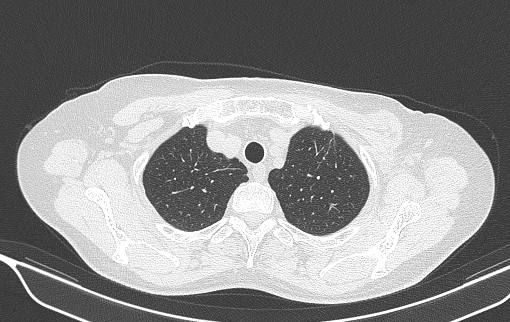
Thoracic CT, series of 6 axial images, cranial to caudal, lung window.
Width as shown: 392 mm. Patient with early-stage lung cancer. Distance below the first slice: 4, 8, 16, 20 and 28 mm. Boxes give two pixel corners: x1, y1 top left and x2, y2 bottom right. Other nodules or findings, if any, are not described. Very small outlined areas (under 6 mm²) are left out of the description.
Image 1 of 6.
This slice shows a nodule within the upper left lung, with aerated lung around it, anteriorly, about 8 x 6 mm. The tumor is larger on the slices below. Position: x1=326 y1=139 x2=334 y2=147.
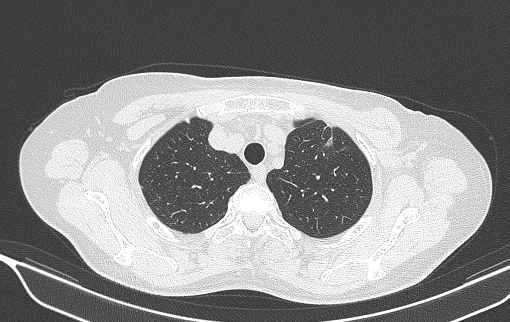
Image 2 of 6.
At this level it is about 11 by 9 mm. The tumor is larger on the slices below. Its bounding box is x1=322 y1=138 x2=334 y2=150.
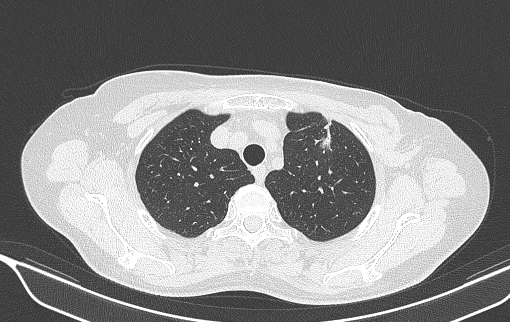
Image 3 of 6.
It measures about 2.2 x 1.5 cm on this slice.
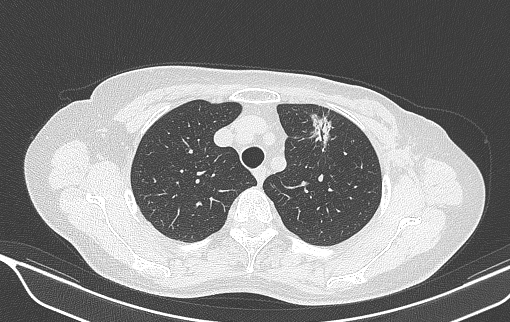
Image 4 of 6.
It measures about 29 x 20 mm on this slice.
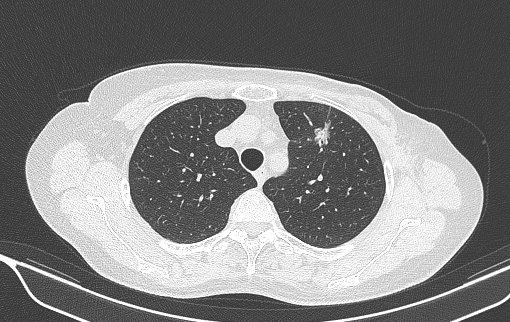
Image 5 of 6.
The outlined tumor is cut in three separate parts on this slice. The tumor lies within the upper left lung, with aerated lung around it, anteriorly. Part 1 measures about 2.3 x 1.4 cm. Part 2 measures about 8 x 7 mm. Part 3 measures about 4 by 3 mm. Part 1. Its bounding box is x1=313 y1=121 x2=331 y2=149. Part 2. Its bounding box is x1=309 y1=117 x2=318 y2=125. Part 3. Its bounding box is x1=322 y1=113 x2=324 y2=116.
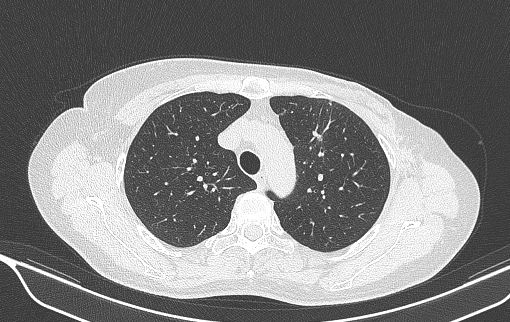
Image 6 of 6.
Nodule within the upper left lung, with aerated lung around it, anteriorly, about 12 x 8 mm in this plane. The tumor is larger on the slices above. Position: x1=312 y1=129 x2=323 y2=142.
Summary: Nodule measuring 29 by 20 mm on its widest slice and 32 mm from top to bottom, volume about 5.2 mL. This is the known early-stage lung cancer.